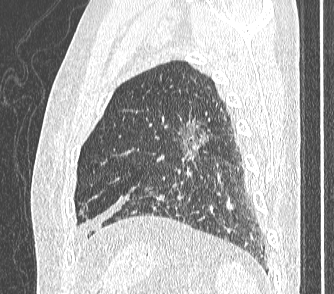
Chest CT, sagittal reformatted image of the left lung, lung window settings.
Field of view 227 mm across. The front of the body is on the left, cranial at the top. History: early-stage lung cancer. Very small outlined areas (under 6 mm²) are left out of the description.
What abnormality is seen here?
There is a nodule in the mid left lung, surrounded by aerated lung, measuring about 3.1 x 2.5 cm on this plane. This is the known early-stage lung cancer.